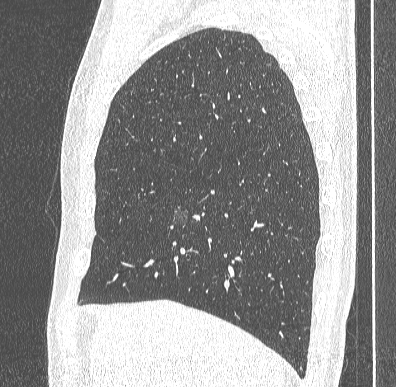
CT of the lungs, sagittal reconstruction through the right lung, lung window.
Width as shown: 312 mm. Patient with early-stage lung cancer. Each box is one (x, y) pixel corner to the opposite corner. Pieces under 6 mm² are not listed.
There is a nodule in the right lung, surrounded by aerated lung, measuring about 16 by 13 mm on this plane. It lies within (173, 205) to (187, 223). In keeping with the known early-stage lung cancer.